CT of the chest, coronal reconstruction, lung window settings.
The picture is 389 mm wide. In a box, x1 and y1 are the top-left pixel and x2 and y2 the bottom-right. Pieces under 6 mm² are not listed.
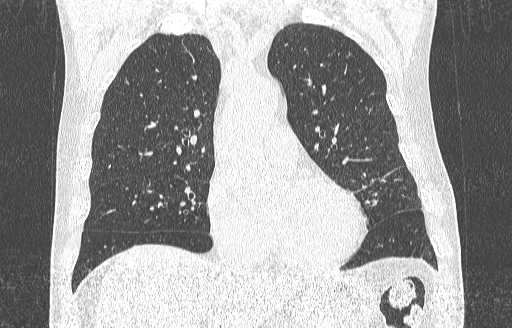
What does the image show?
A nodule is seen within the lower right lung, with aerated lung around it; it measures about 5 x 3 mm here. This plane passes near the tumor's edge.
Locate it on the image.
Location on the image: x1=147 y1=187 x2=151 y2=192.